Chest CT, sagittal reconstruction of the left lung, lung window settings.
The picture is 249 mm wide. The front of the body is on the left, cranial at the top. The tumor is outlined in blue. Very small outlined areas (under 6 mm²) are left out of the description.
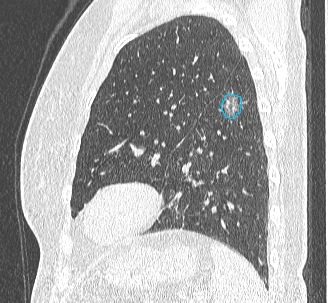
On this image: A nodule is seen in the mid left lung, surrounded by aerated lung, toward the back; it measures about 18 x 15 mm here.
IMPRESSION: Concerning for primary lung cancer.